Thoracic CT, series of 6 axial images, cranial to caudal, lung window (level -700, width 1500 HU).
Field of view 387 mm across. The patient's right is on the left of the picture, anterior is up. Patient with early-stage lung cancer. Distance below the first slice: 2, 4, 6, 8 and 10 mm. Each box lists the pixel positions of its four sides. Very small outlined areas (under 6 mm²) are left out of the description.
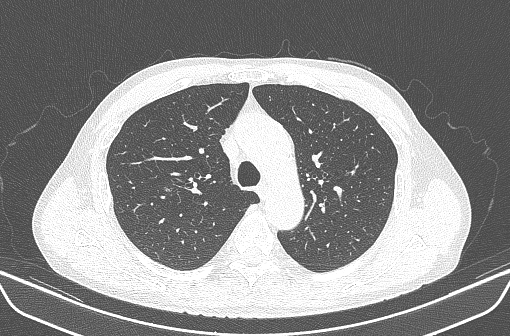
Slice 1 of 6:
A nodule is seen within the upper right lung, with aerated lung around it; it measures about 14 x 9 mm here. Location on the image: left=164, top=184, right=181, bottom=194.
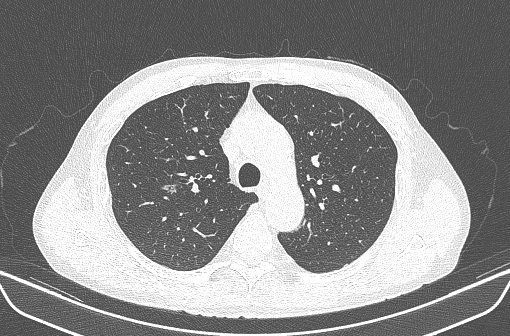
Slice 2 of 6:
The nodule measures about 17 by 9 mm here.
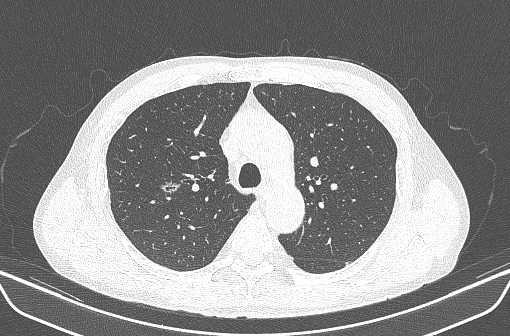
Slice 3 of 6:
At this level it is about 1.7 x 1.0 cm.
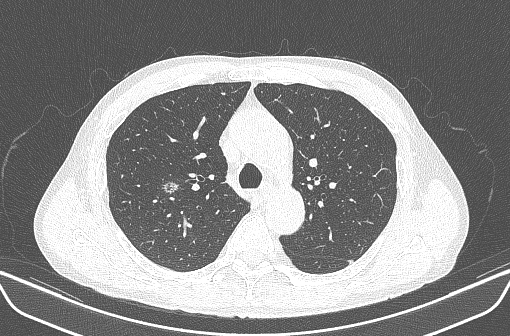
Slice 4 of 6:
This slice shows a nodule within the right lung, with aerated lung around it, about 1.4 x 1.1 cm. Position: left=162, top=181, right=179, bottom=193.
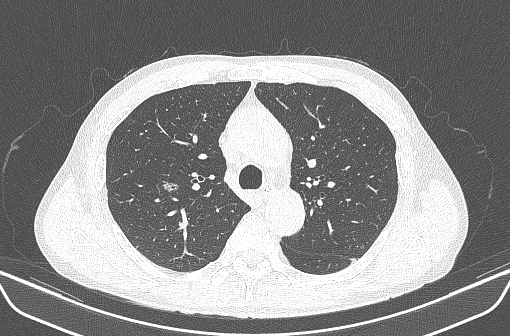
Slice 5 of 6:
At this level it is about 12 by 8 mm. Location on the image: left=164, top=182, right=178, bottom=192.
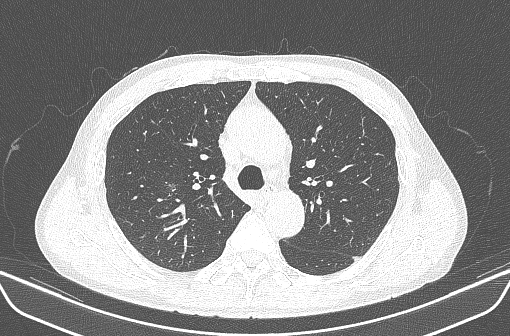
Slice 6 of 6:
It measures about 10 x 7 mm on this slice. Its bounding box is left=166, top=182, right=177, bottom=190.
Impression: Nodule measuring 17 x 10 mm on its widest slice and 14 mm from top to bottom, volume about 0.99 mL. This is the known early-stage lung cancer.